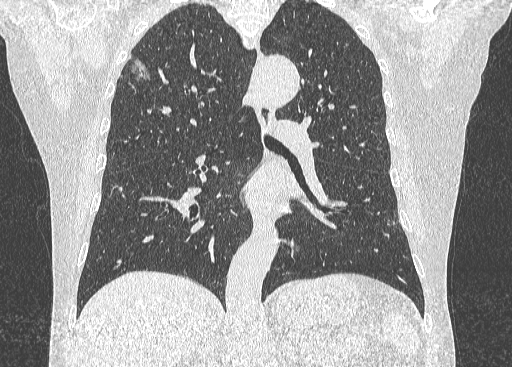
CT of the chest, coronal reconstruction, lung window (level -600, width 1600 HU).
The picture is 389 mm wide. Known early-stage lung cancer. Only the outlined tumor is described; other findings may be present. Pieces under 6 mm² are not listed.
- Findings: This plane shows a nodule in the right lung, surrounded by aerated lung, about 19 by 12 mm.
- Impression: This is the known early-stage lung cancer.